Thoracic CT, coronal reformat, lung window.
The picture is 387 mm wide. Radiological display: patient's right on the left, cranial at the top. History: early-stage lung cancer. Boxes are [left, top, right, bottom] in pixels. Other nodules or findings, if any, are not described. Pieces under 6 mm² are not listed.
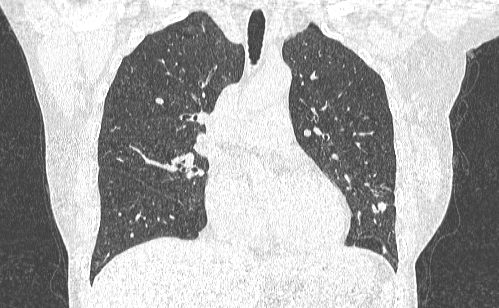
FINDINGS: Two separate areas of tumor are outlined on this plane. The tumor lies within the lower left lung, with aerated lung around it. Part 1 measures about 13 x 11 mm. Part 2 measures about 5 x 4 mm. Part 1. Its bounding box is [372, 201, 387, 212]. Part 2. Position: [374, 191, 376, 196].
IMPRESSION: This is the known early-stage lung cancer.